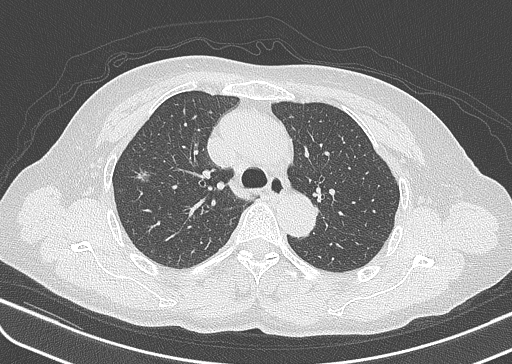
Chest CT, transverse slice, lung window.
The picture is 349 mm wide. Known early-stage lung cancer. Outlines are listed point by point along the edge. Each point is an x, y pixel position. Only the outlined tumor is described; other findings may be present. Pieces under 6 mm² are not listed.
FINDINGS: Nodule within the upper right lung, with aerated lung around it, about 11 by 9 mm in this plane. Its outline runs through 141,171 148,171 150,173 148,181 138,182 137,176.
Summary: This is the known early-stage lung cancer.